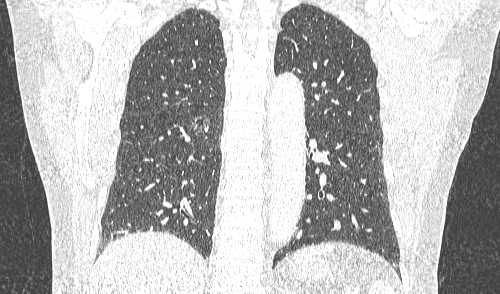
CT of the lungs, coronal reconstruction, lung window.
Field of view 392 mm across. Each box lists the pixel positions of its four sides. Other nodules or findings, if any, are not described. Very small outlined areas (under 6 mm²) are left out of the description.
Findings: Nodule in the mid right lung, surrounded by aerated lung, about 19 x 15 mm in this plane. Its bounding box is left=189, top=112, right=211, bottom=132.
Conclusion: Suspicious for primary lung cancer.